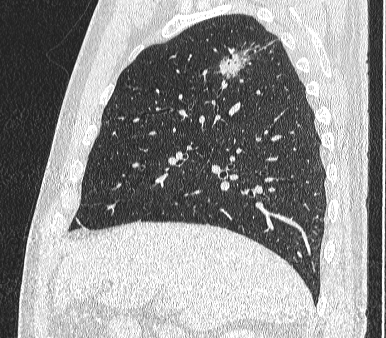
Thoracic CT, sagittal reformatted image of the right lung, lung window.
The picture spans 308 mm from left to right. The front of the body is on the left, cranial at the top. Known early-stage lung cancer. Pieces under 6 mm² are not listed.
Description: This plane shows a mass within the upper right lung, with aerated lung around it, about 31 by 22 mm.
Summary: This is the known early-stage lung cancer.